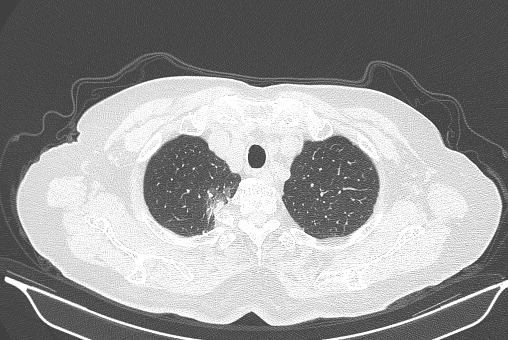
CT of the chest, transverse slice at the level of the upper lung zones, lung window settings.
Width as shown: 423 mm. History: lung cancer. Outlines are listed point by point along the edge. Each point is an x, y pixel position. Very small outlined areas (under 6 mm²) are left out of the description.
FINDINGS: A mass is seen in the upper right lung; it measures about 32 by 22 mm here. Its outline runs through 211,187 215,187 218,189 222,188 225,191 230,189 232,191 230,195 232,198 228,203 219,208 214,216 209,219 205,215 205,201 207,198 205,194.
Impression: In keeping with the known lung cancer.